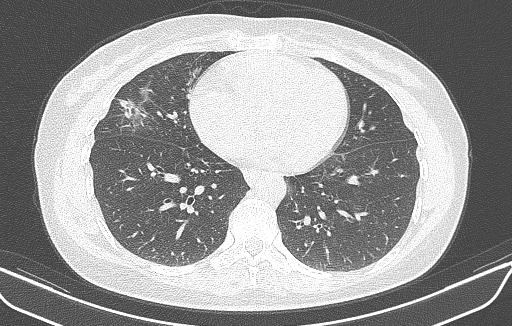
CT of the lungs, series of 7 axial images, cranial to caudal, lung window.
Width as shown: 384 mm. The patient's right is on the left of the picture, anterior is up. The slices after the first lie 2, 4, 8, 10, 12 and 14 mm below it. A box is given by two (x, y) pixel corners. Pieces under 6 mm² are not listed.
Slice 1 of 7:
A nodule is seen within the lower right lung, with aerated lung around it, toward the front; it measures about 16 x 14 mm here. Location on the image: (121, 100)-(139, 115).
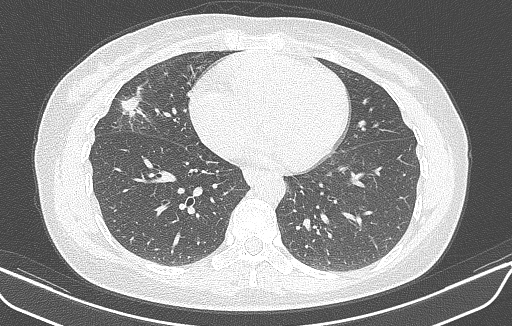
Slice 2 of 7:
At this level it is about 17 x 15 mm. Location on the image: (120, 95)-(139, 115).
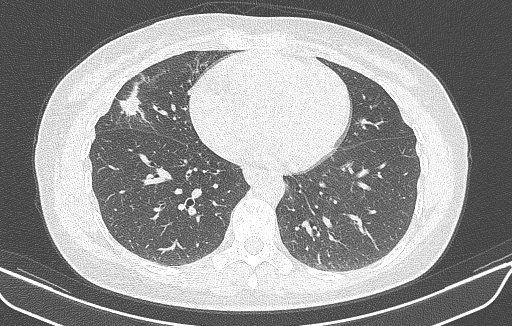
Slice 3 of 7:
It measures about 20 x 18 mm on this slice. It lies within (119, 90)-(142, 115).
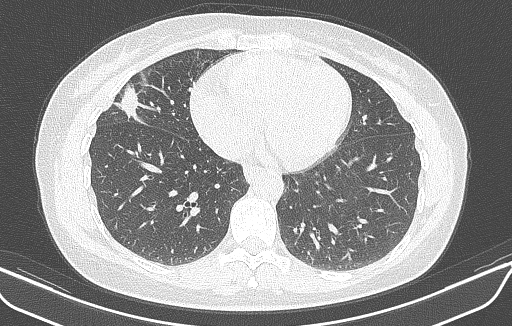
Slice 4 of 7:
A solid nodule is seen in the lower right lung, anteriorly; it measures about 22 x 17 mm here. Its bounding box is (117, 87)-(139, 115).
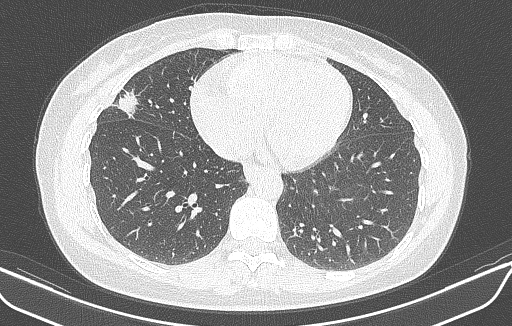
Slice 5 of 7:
A solid nodule is seen in the lower right lung, surrounded by aerated lung, toward the front; it measures about 2.1 x 1.6 cm here. It lies within (118, 88)-(138, 115).
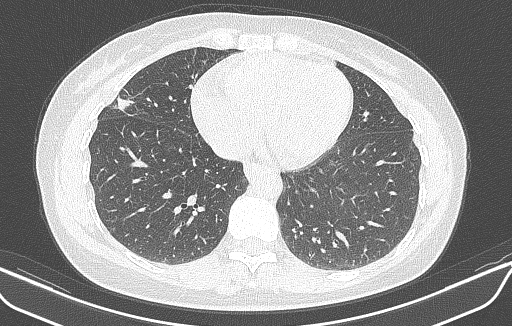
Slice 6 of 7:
It measures about 1.7 x 1.4 cm on this slice. It lies within (117, 91)-(135, 111).
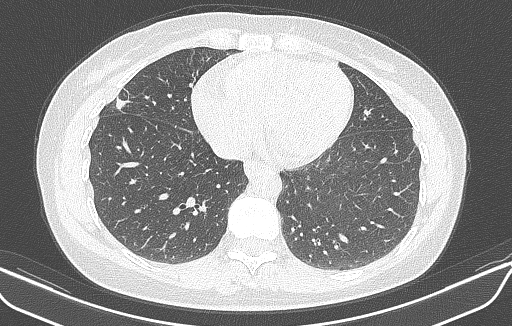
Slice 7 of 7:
At this level it is about 1.4 x 1.3 cm. It lies within (116, 93)-(133, 109).
IMPRESSION: Solid nodule measuring 2.2 x 1.7 cm on its widest slice and 18 mm from top to bottom, volume about 2.9 mL. Concerning for primary lung cancer.